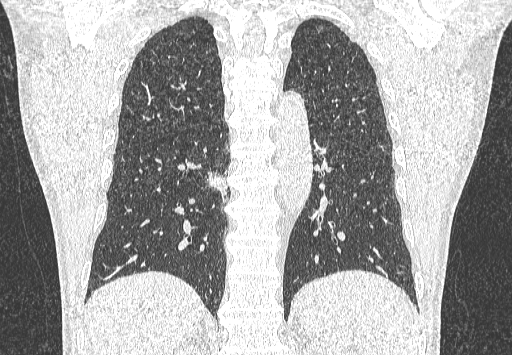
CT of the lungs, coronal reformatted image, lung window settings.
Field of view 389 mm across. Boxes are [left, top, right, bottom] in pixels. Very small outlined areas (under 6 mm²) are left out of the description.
On this image: A nodule is seen within the mid right lung; it measures about 21 x 16 mm here. Position: [208, 171, 228, 195].
IMPRESSION: Primary lung cancer should be considered.